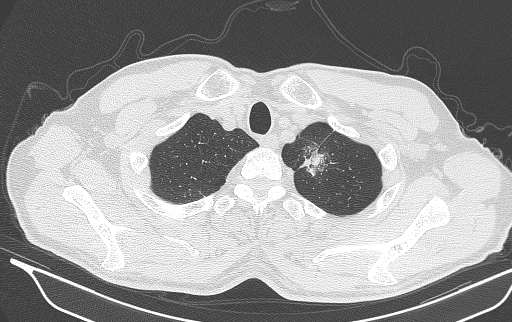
Thoracic CT, series of 6 axial images, cranial to caudal, lung window settings.
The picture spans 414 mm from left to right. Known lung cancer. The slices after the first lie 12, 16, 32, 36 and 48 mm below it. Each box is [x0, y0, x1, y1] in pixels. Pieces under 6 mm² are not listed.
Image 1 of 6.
Lesion within the upper left lung, with aerated lung around it, about 28 x 24 mm in this plane.
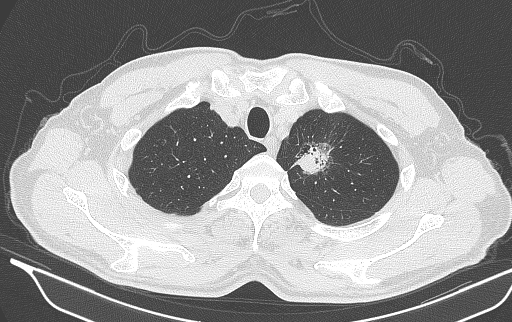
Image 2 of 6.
This slice shows a mass in the upper left lung, about 35 x 28 mm.
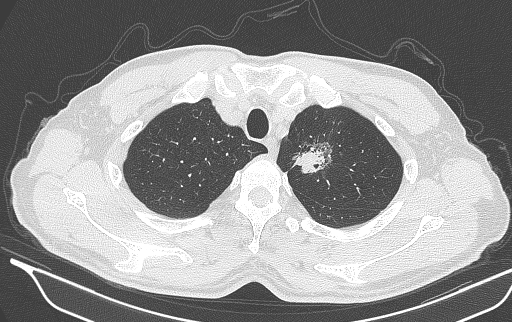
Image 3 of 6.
At this level it is about 3.5 x 2.4 cm.
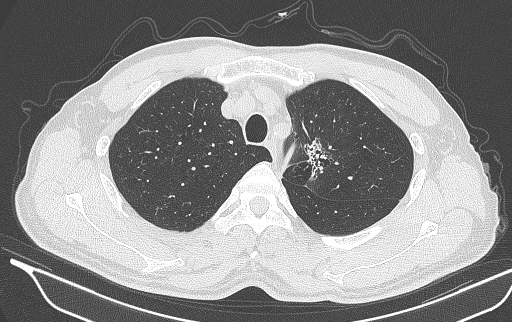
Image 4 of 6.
Two separate areas of tumor are outlined on this slice. The tumor lies in the upper left lung, surrounded by aerated lung. Part 1 measures about 3.5 x 2.2 cm. Part 2 measures about 6 by 6 mm. Part 1. Location on the image: [303, 140, 327, 182]. Part 2. It lies within [303, 164, 308, 169].
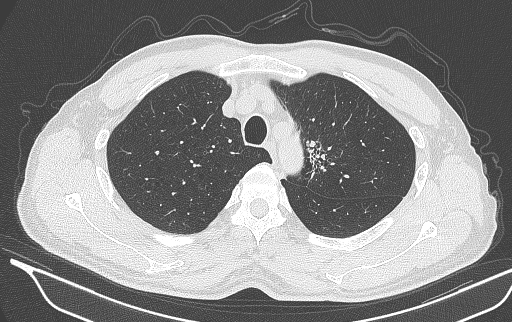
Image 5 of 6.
Mass in the upper left lung, surrounded by aerated lung, about 3.3 x 2.0 cm in this plane.
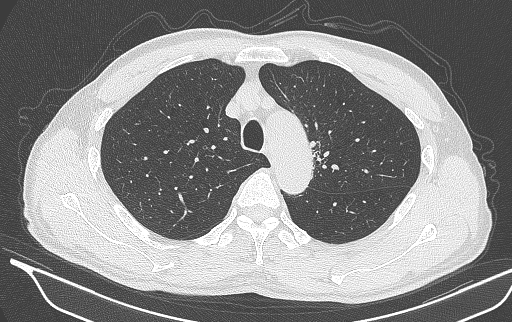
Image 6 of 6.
This slice shows a lesion in the upper left lung, about 16 by 12 mm. The tumor is larger on the slices above.
Conclusion: The mass measures 35 x 28 mm at its widest and spans 64 mm craniocaudally. In keeping with the known lung cancer.